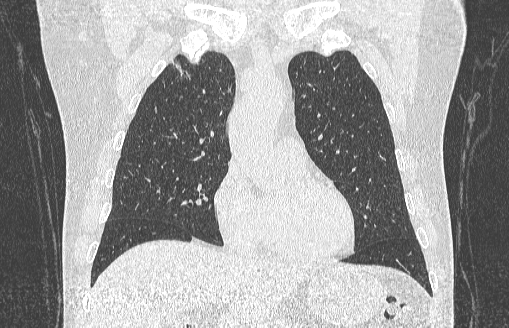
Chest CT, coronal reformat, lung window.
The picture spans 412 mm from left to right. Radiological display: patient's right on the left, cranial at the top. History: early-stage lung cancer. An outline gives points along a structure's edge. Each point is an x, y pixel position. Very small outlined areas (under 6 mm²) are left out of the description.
Findings: Nodule within the upper right lung, with aerated lung around it, about 17 by 12 mm in this plane. Outline: (176, 62) (181, 63) (182, 66) (186, 69) (186, 71) (190, 73) (189, 77) (187, 77) (185, 79) (178, 78) (179, 72) (174, 67) (174, 64).
IMPRESSION: In keeping with the known early-stage lung cancer.